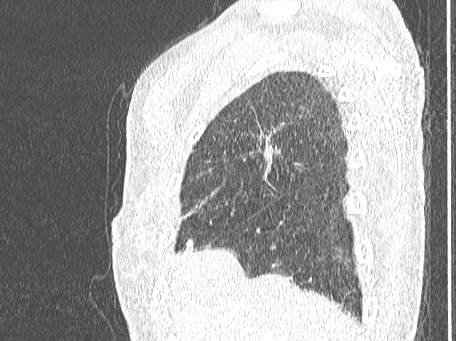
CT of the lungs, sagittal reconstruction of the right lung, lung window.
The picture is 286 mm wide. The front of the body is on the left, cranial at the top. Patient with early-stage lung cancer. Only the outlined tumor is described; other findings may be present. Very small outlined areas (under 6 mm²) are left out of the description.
On this image: A nodule is seen in the mid right lung, surrounded by aerated lung; it measures about 19 x 12 mm here. Only the margin of the tumor lies in this plane.